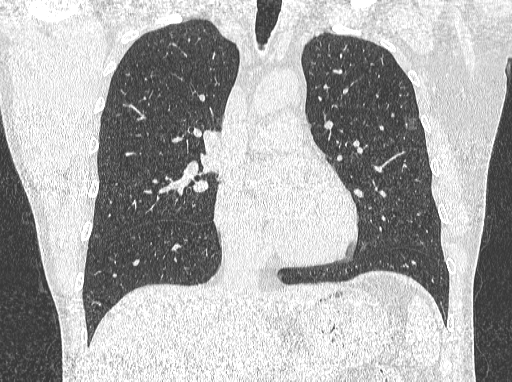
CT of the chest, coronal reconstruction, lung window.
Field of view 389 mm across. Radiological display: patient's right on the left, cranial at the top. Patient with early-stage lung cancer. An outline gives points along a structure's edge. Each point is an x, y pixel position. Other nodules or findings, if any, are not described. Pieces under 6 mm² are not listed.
Nodule within the left lung, with aerated lung around it, about 1.6 x 1.1 cm in this plane. Its outline runs through 404,115 414,116 413,125 408,131 406,129 405,131 402,131 401,129 401,123 404,119. This is the known early-stage lung cancer.